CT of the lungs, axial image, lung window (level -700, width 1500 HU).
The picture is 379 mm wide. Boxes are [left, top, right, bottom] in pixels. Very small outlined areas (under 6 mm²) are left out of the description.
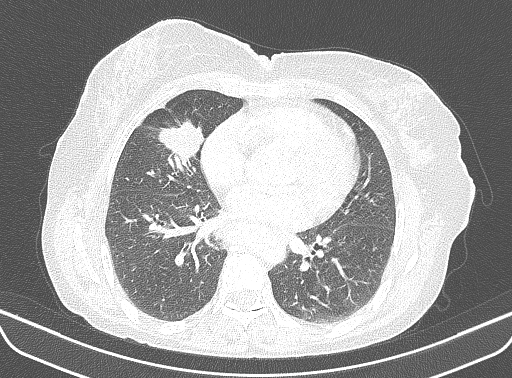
FINDINGS: Solid mass in the right lung, anteriorly, about 34 x 33 mm in this plane. It lies within [158, 121, 202, 159].
Summary: Primary lung cancer should be considered.